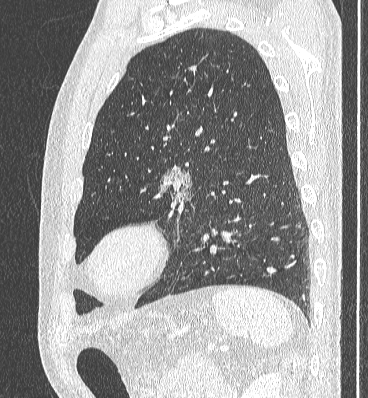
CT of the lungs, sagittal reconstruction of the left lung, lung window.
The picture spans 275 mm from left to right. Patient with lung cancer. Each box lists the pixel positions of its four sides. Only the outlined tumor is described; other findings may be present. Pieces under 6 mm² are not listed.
- Findings: Mass in the left lung, surrounded by aerated lung, about 3.8 x 2.9 cm in this plane.
- Position: left=157, top=164, right=194, bottom=213.
- Impression: In keeping with the known lung cancer.